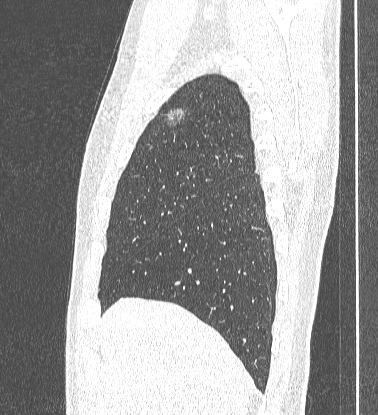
CT of the lungs, sagittal reformat through the right lung, lung window (level -700, width 1500 HU).
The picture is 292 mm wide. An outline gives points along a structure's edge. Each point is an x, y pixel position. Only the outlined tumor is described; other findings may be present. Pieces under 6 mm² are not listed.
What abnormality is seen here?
Nodule within the right lung, with aerated lung around it, about 22 x 15 mm in this plane. Suspicious for primary lung cancer.
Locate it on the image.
Its edge follows (172, 106) (186, 106) (185, 118) (182, 118) (177, 123) (177, 125) (168, 126) (168, 124) (165, 122) (163, 115).